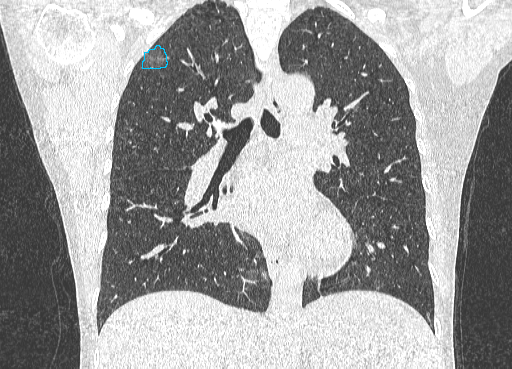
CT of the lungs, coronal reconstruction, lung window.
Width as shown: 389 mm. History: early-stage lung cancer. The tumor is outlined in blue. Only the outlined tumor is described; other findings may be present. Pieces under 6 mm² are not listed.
Findings: This plane shows a nodule within the upper right lung, about 2.1 x 1.8 cm.
Conclusion: This is the known early-stage lung cancer.